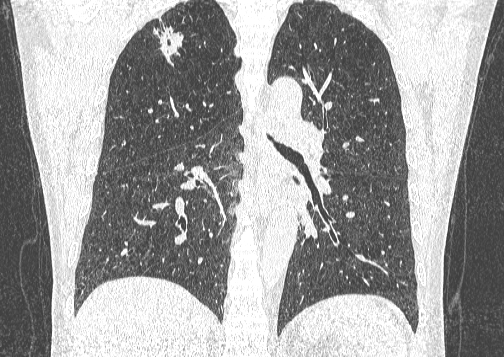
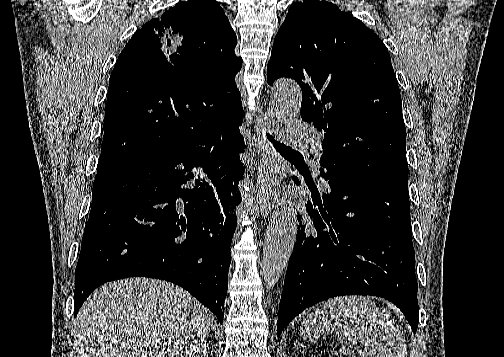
CT of the lungs, coronal reformatted image, shown in a lung window and a soft-tissue window.
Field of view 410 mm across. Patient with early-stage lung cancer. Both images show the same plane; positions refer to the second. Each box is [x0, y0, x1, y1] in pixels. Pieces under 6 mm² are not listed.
Solid nodule in the upper right lung, surrounded by aerated lung, about 2.4 x 2.3 cm in this plane. It lies within [158, 26, 183, 53]. In keeping with the known early-stage lung cancer.